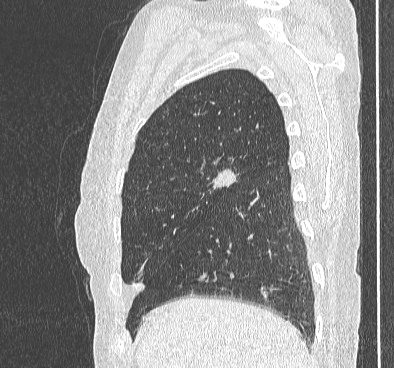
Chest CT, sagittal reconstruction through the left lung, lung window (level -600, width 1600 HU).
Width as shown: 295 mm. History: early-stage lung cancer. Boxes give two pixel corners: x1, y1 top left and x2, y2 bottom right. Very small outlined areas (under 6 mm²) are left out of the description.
- Findings: There is a solid nodule within the mid left lung, with aerated lung around it, measuring about 21 by 15 mm on this plane.
- Position: Its bounding box is x1=214 y1=168 x2=236 y2=190.
- Impression: This is the known early-stage lung cancer.